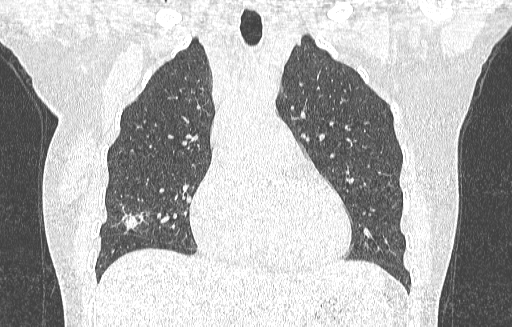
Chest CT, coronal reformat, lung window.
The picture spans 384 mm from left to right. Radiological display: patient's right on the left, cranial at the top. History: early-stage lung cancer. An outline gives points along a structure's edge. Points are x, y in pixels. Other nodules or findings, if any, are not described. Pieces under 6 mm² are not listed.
FINDINGS: A nodule is seen in the lower right lung, surrounded by aerated lung; it measures about 15 by 13 mm here. Its outline runs through 125,213 137,213 135,228 130,227 128,230 124,226.
IMPRESSION: In keeping with the known early-stage lung cancer.